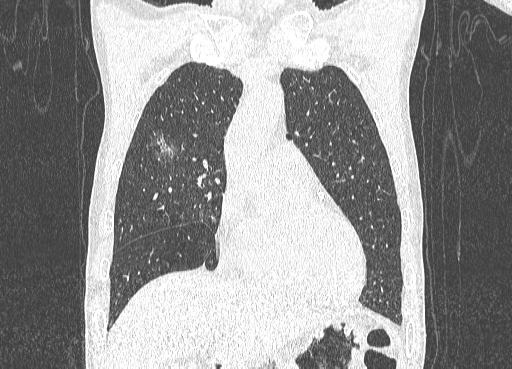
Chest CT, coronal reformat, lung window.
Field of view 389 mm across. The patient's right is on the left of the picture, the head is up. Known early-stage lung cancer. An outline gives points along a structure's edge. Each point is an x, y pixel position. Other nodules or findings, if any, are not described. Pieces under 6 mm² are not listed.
{"findings": "A lesion is seen within the mid right lung, with aerated lung around it; it measures about 26 x 19 mm here.", "position": "(161, 134) (163, 134) (166, 141) (167, 140) (175, 141) (177, 152) (180, 155) (179, 160) (174, 160) (170, 164) (167, 160) (160, 160) (160, 158) (156, 156) (156, 137) (160, 136).", "impression": "In keeping with the known early-stage lung cancer."}